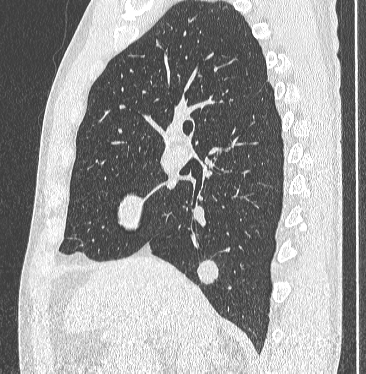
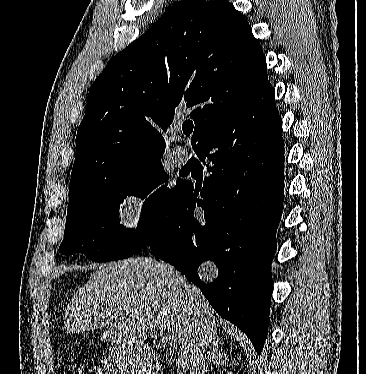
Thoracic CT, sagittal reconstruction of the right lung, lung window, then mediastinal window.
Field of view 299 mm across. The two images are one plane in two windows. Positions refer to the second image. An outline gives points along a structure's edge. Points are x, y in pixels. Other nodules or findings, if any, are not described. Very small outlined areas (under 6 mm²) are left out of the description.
This plane shows a solid lesion within the lower right lung, with aerated lung around it, about 23 x 21 mm. Outline: 206,258 210,258 214,263 218,263 219,265 217,270 218,272 217,278 210,284 206,283 204,284 199,282 197,273 194,271 194,268 197,263 201,263. Suspicious for primary lung cancer.